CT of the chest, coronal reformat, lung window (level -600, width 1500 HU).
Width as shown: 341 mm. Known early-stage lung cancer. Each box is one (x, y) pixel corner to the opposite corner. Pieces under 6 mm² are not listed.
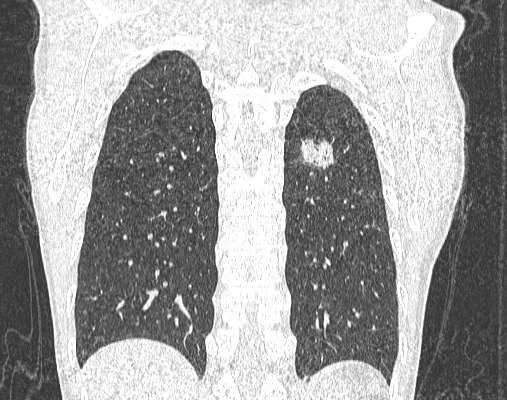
FINDINGS: This plane shows a solid nodule within the mid left lung, with aerated lung around it, about 25 by 23 mm. Location on the image: (301, 138) to (332, 169).
IMPRESSION: In keeping with the known early-stage lung cancer.